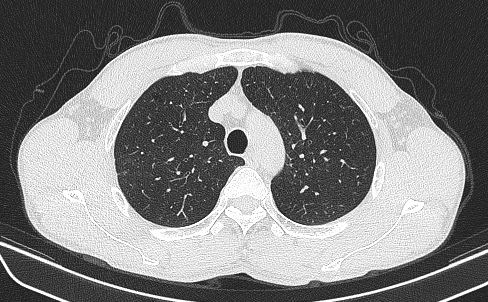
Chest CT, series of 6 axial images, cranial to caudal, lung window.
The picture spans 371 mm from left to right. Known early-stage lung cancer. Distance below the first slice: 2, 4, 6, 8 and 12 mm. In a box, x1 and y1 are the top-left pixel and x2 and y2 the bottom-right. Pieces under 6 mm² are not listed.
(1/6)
A nodule is seen in the upper right lung, surrounded by aerated lung; it measures about 9 x 7 mm here. This slice lies near the upper end of the tumor. It lies within x1=119 y1=166 x2=130 y2=174.
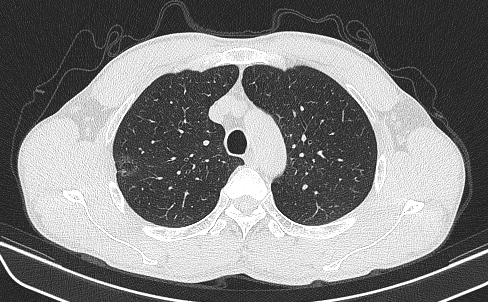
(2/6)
The nodule measures about 1.5 x 1.4 cm here.
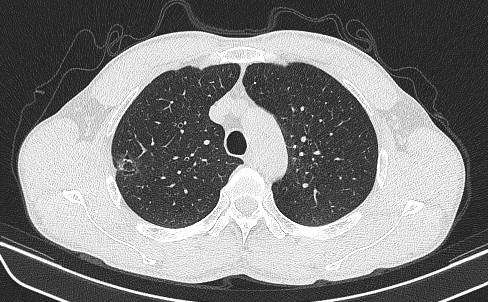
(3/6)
At this level it is about 17 by 15 mm.
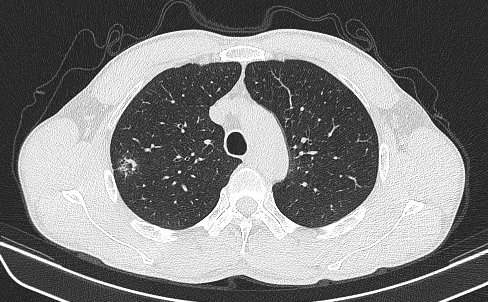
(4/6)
The nodule measures about 17 x 17 mm here.
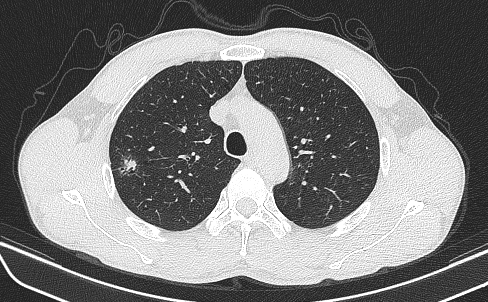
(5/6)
It measures about 1.8 x 1.7 cm on this slice.
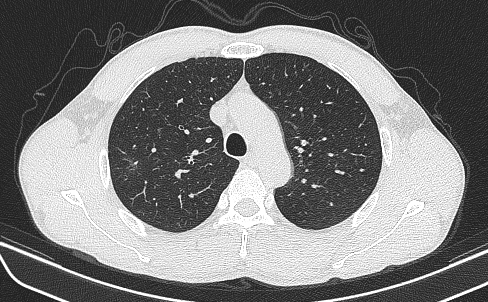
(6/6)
The nodule measures about 1.5 x 1.3 cm here.
Conclusion: Nodule measuring 1.7 x 1.7 cm on its widest slice and 14 mm from top to bottom, volume about 2 mL. This is the known early-stage lung cancer.